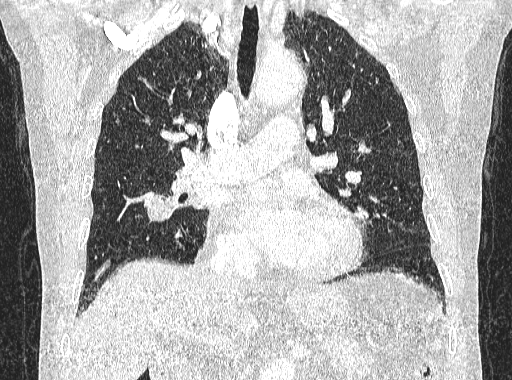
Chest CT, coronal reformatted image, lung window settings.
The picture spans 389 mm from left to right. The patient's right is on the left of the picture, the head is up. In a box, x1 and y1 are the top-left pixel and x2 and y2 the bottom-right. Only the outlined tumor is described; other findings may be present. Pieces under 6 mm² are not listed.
The outlined tumor is cut in two separate parts on this plane. The tumor lies within the right lung, with aerated lung around it. Part 1 measures about 31 x 27 mm. Part 2 measures about 9 x 8 mm. Part 1. Location on the image: x1=139 y1=193 x2=178 y2=221. Part 2. Position: x1=168 y1=180 x2=178 y2=190. Primary lung cancer should be considered.